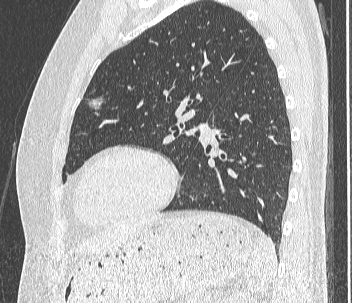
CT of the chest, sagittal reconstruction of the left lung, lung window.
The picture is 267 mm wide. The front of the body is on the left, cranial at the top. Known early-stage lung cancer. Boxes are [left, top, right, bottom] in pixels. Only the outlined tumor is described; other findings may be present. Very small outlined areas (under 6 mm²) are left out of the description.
Description: A nodule is seen within the mid left lung, with aerated lung around it, toward the front; it measures about 14 x 12 mm here. Its bounding box is [89, 97, 105, 110].
Impression: This is the known early-stage lung cancer.